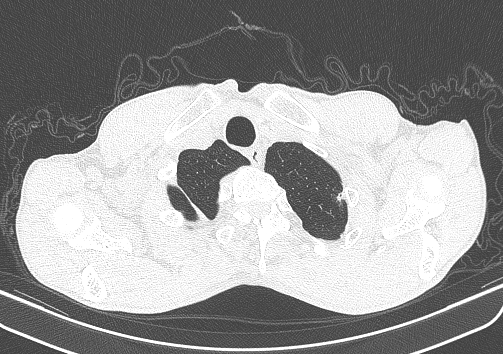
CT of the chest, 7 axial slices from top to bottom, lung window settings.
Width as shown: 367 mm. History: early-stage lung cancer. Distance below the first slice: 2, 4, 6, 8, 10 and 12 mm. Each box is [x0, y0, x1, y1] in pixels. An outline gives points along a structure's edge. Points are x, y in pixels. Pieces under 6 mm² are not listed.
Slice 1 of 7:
Nodule within the upper left lung, about 10 x 5 mm in this plane. This slice lies near the upper end of the tumor. Position: [338, 193, 343, 205].
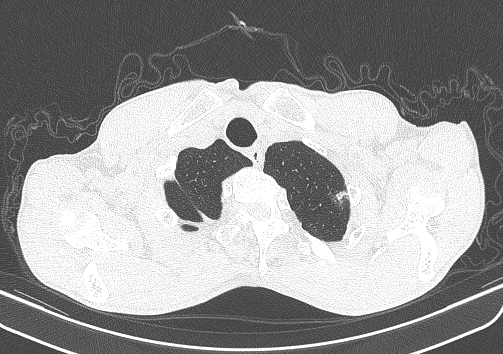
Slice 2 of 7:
This slice shows a nodule within the upper left lung, about 13 x 11 mm. It lies within [332, 191, 345, 208].
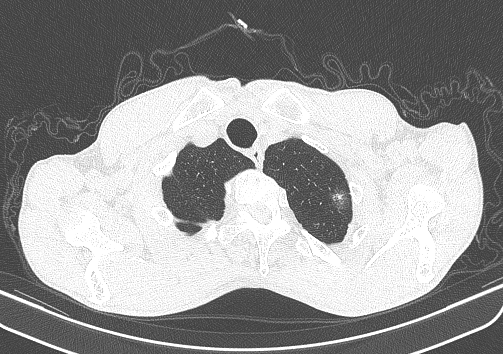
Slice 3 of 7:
A nodule is seen in the upper left lung, surrounded by aerated lung; it measures about 15 by 13 mm here.
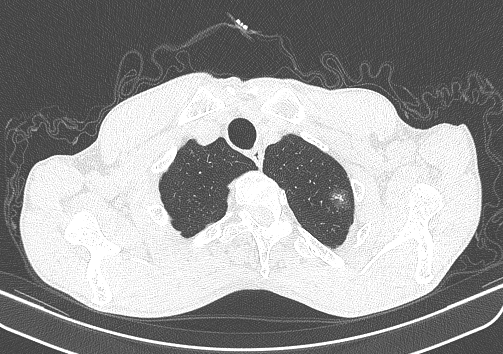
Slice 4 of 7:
It measures about 18 x 14 mm on this slice.
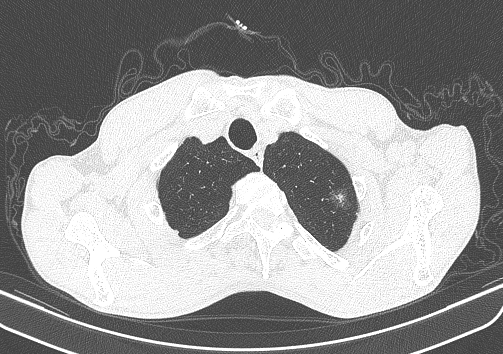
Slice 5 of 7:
It measures about 18 by 14 mm on this slice.
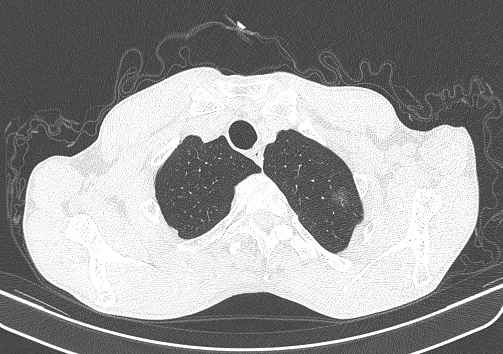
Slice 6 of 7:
At this level it is about 1.6 x 1.3 cm.
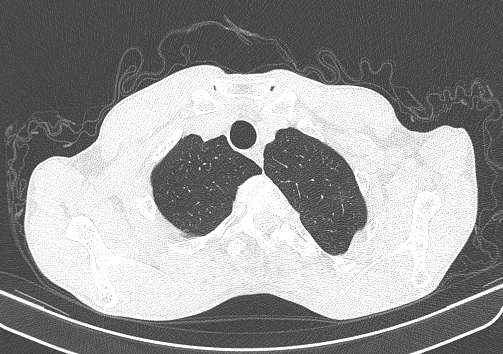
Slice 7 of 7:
The nodule measures about 12 x 8 mm here. This slice lies near the lower end of the tumor. Its edge follows 342,192 344,193 343,201 344,206 342,207 340,206 341,201 339,199 338,201 335,201 334,199 335,197 339,196 340,193.
Summary: The nodule measures 18 by 14 mm at its widest and spans 16 mm craniocaudally. This is the known early-stage lung cancer.